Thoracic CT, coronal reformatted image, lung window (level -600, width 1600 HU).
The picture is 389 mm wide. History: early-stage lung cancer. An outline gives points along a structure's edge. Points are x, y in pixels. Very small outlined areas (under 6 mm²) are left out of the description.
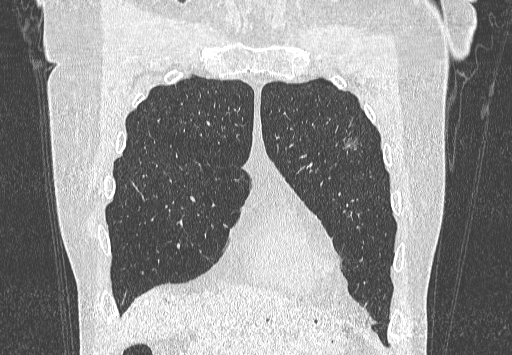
Description: Nodule within the mid left lung, with aerated lung around it, about 15 x 14 mm in this plane. Its outline runs through (347, 136) (357, 137) (359, 142) (358, 150) (355, 150) (354, 148) (353, 149) (350, 148) (349, 150) (344, 150) (344, 140).
Impression: In keeping with the known early-stage lung cancer.